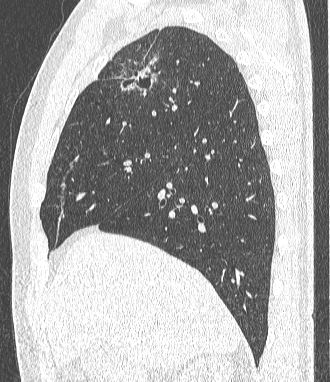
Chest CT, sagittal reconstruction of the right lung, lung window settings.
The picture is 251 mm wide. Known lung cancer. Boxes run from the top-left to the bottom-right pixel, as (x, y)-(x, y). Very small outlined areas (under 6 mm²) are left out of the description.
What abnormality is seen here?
There is a mass in the upper right lung, surrounded by aerated lung, measuring about 37 x 24 mm on this plane. In keeping with the known lung cancer.
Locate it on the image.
Location on the image: (121, 55)-(159, 94).